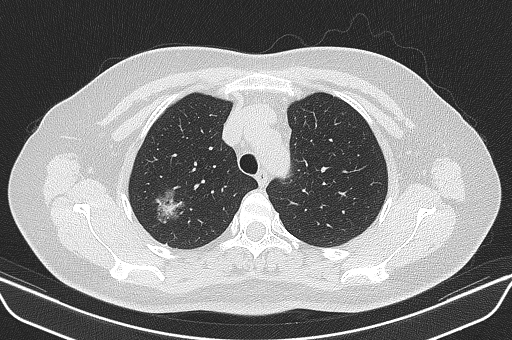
Thoracic CT, transverse slice, lung window.
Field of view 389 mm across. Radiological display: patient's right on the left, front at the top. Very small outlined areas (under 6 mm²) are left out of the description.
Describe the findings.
This slice shows a nodule within the upper right lung, with aerated lung around it, posteriorly, about 28 x 23 mm. Suspicious for primary lung cancer.